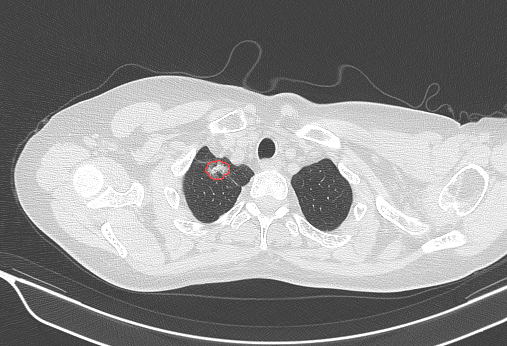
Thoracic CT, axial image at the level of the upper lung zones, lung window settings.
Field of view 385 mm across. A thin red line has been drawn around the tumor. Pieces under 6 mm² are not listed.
FINDINGS: This slice shows a nodule within the upper right lung, with aerated lung around it, about 18 by 14 mm.
Summary: Primary lung cancer should be considered.